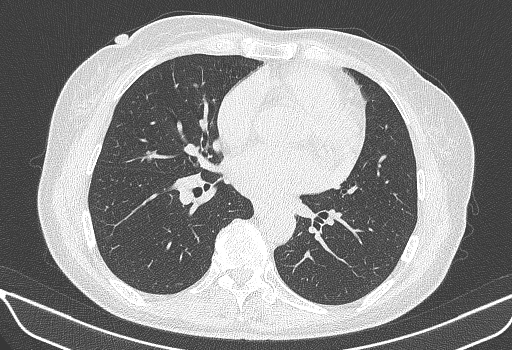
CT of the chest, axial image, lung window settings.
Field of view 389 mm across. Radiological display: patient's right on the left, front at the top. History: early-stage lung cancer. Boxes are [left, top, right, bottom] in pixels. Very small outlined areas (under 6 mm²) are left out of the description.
{"findings": "There is a nodule in the mid right lung, surrounded by aerated lung, measuring about 10 by 8 mm on this slice.", "position": "[145, 151, 155, 162].", "impression": "In keeping with the known early-stage lung cancer."}